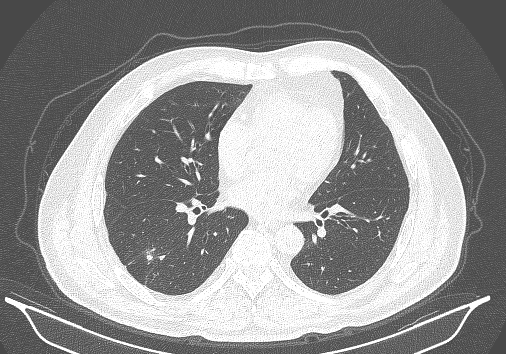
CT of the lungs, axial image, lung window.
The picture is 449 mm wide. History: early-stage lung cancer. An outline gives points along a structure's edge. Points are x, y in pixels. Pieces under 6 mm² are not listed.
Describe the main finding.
There is a nodule within the mid right lung, with aerated lung around it, posteriorly, measuring about 1.4 x 1.0 cm on this slice. This is the known early-stage lung cancer.
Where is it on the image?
Outline: 151,248 154,249 155,251 154,253 155,254 154,257 155,259 153,262 149,263 146,260 147,258 145,254.